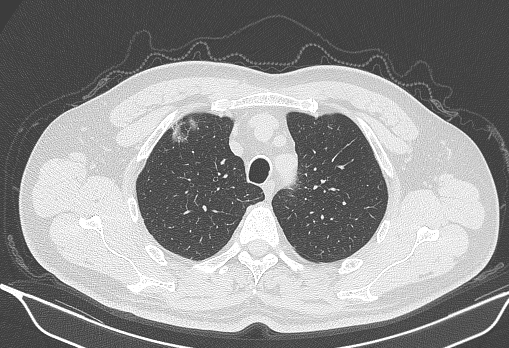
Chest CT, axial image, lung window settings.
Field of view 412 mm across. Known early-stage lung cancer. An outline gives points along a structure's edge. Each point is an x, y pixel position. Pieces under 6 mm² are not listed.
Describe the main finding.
There is a nodule within the upper right lung, with aerated lung around it, toward the front, measuring about 1.5 x 1.2 cm on this slice. In keeping with the known early-stage lung cancer.
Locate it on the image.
Its edge follows (176, 127) (182, 128) (183, 130) (182, 134) (184, 135) (186, 139) (185, 142) (179, 143) (174, 141) (172, 138) (171, 133) (174, 128).